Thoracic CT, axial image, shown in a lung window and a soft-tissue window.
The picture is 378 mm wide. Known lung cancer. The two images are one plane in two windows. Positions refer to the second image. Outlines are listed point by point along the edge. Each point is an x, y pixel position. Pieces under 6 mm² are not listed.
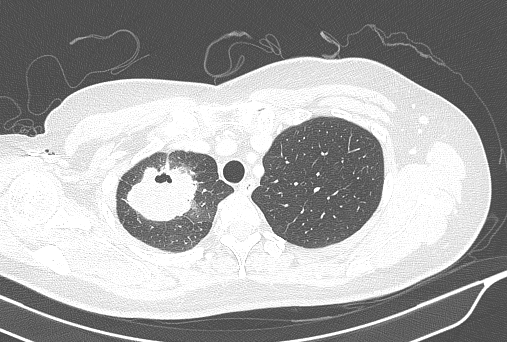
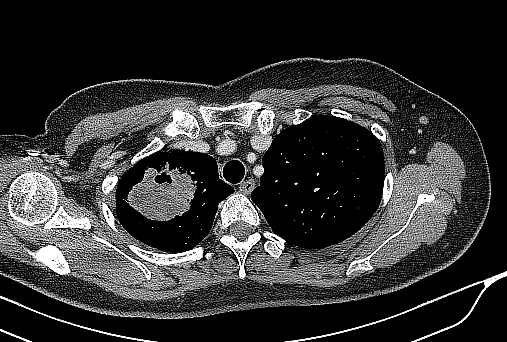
On this image: A solid mass is seen within the upper right lung, with aerated lung around it; it measures about 5.5 x 4.6 cm here. It has a median attenuation of about 35 HU. Its edge follows 170,163 184,169 191,169 193,171 193,179 198,185 197,192 186,216 180,218 175,217 167,221 149,221 139,216 132,209 128,204 126,193 132,185 143,176 145,169 151,167 160,169 163,165.
IMPRESSION: This is the known lung cancer.